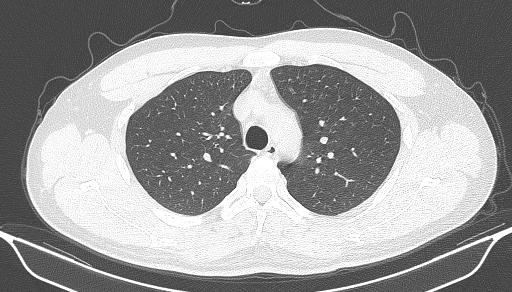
CT of the lungs, transverse slice, lung window.
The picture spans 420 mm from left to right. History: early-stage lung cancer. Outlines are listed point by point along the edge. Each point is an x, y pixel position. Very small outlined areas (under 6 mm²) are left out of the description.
Description: Nodule in the right lung, surrounded by aerated lung, about 8 by 7 mm in this plane. The tumor is larger on the slices below. Outline: 202,155 205,156 206,158 206,161 204,163 200,161 199,159 200,156.